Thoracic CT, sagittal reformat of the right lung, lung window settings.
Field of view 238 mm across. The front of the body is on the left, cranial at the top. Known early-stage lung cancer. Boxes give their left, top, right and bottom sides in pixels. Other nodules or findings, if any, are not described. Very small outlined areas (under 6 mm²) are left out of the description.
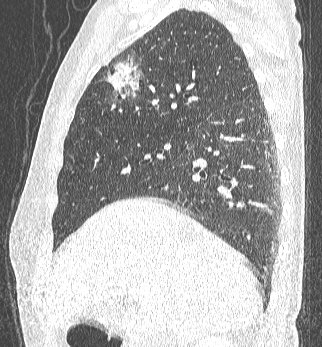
Lesion within the upper right lung, with aerated lung around it, toward the front, about 28 x 26 mm in this plane. It lies within left=108, top=58, right=142, bottom=94. In keeping with the known early-stage lung cancer.